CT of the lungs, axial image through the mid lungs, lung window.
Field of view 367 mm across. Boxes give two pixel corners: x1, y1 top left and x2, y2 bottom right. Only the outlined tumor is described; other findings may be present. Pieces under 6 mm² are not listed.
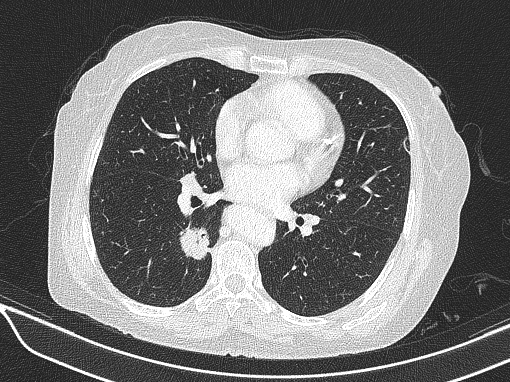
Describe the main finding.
A solid nodule is seen in the mid right lung, posteriorly; it measures about 26 by 24 mm here. Suspicious for primary lung cancer.
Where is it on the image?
Location on the image: x1=178 y1=226 x2=210 y2=260.